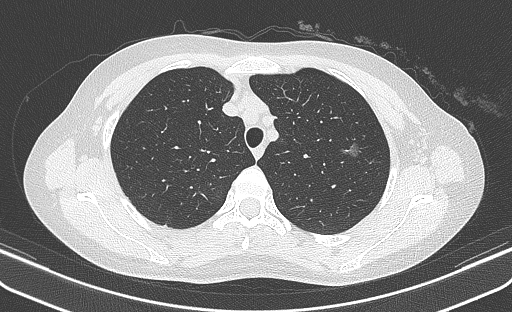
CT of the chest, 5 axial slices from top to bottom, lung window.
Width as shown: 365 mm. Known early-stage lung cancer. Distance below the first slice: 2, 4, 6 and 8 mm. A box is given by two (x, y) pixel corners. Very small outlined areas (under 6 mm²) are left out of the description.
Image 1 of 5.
This slice shows a nodule within the upper left lung, with aerated lung around it, about 12 x 12 mm. Its bounding box is (343, 142)-(358, 158).
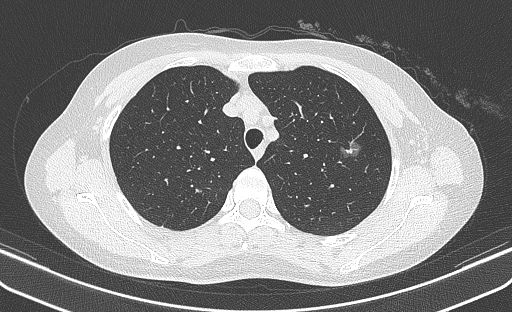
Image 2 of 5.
The nodule measures about 1.5 x 1.3 cm here. It lies within (341, 140)-(360, 158).
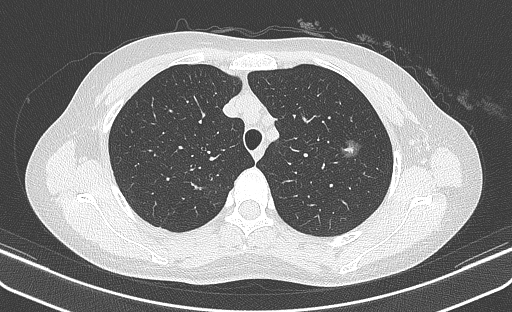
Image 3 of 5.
At this level it is about 1.5 x 1.4 cm. Its bounding box is (342, 140)-(360, 158).
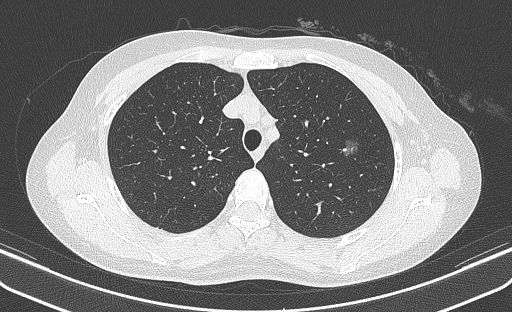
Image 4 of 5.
The nodule measures about 14 by 13 mm here. Location on the image: (342, 140)-(359, 156).
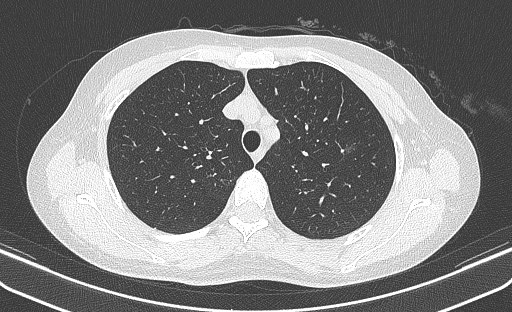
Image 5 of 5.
The nodule measures about 10 by 9 mm here. Its bounding box is (341, 142)-(354, 153).
Impression: The nodule measures 15 by 14 mm at its widest and spans 13 mm craniocaudally. This is the known early-stage lung cancer.